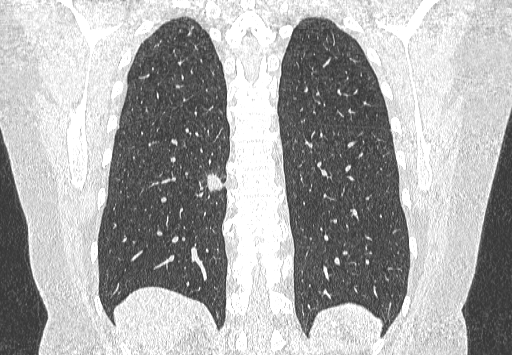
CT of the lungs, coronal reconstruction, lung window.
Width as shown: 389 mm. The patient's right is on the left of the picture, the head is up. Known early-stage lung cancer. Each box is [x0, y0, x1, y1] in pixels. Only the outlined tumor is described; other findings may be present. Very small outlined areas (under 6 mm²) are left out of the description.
This plane shows a solid nodule in the right lung, about 18 by 15 mm. Position: [206, 174, 225, 194]. This is the known early-stage lung cancer.